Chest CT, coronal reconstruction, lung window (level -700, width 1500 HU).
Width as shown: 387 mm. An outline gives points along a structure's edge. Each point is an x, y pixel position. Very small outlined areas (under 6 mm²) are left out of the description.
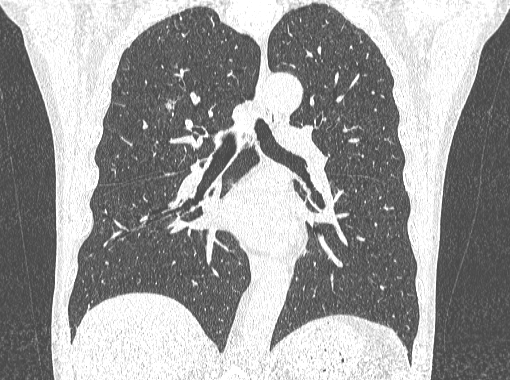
This plane shows a nodule within the upper right lung, with aerated lung around it, about 1.4 x 1.1 cm. Its outline runs through 166,96 171,96 172,99 173,96 178,96 178,100 173,111 172,110 170,111 170,109 165,106. Suspicious for primary lung cancer.